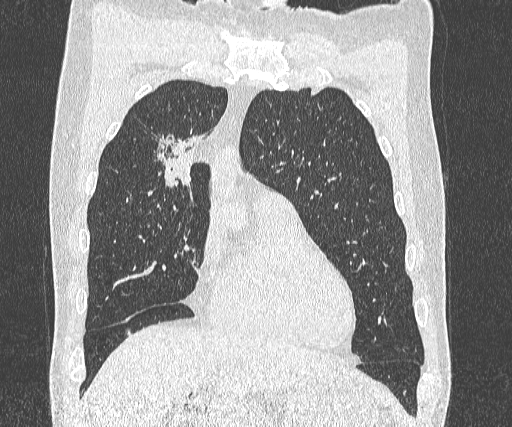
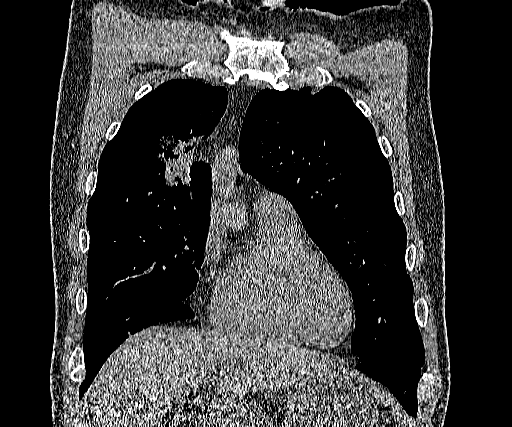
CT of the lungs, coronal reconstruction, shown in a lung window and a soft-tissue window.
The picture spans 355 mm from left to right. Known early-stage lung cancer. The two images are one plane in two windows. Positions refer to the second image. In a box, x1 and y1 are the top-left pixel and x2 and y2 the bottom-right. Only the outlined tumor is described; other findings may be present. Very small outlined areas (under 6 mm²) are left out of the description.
This plane shows a solid mass in the mid right lung, surrounded by aerated lung, about 45 x 33 mm. It lies within x1=157 y1=130 x2=203 y2=188. This is the known early-stage lung cancer.